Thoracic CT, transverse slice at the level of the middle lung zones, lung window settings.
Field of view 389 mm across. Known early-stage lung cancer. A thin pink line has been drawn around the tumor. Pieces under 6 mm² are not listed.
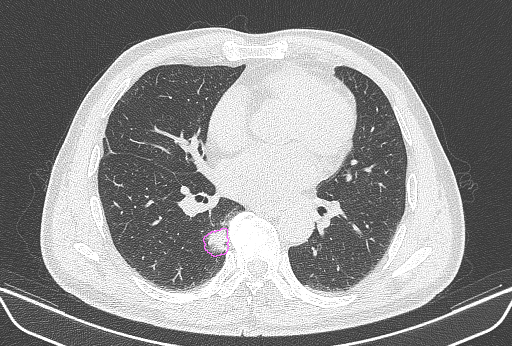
Findings: Nodule in the mid right lung, posteriorly, about 22 by 19 mm in this plane.
Impression: This is the known early-stage lung cancer.